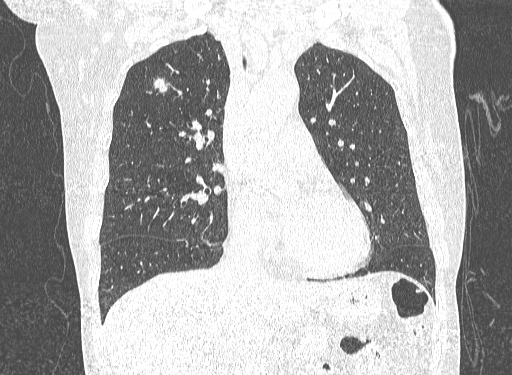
Thoracic CT, coronal reconstruction, lung window (level -700, width 1500 HU).
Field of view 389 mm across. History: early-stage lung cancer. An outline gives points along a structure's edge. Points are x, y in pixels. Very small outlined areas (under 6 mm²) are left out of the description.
On this image: Solid nodule within the upper right lung, with aerated lung around it, about 14 by 13 mm in this plane. Its edge follows 156,78 166,78 167,81 169,82 168,90 165,91 162,95 160,94 160,90 154,87 154,82.
Conclusion: This is the known early-stage lung cancer.